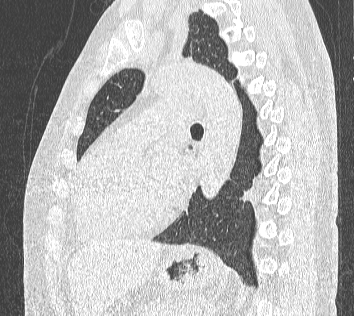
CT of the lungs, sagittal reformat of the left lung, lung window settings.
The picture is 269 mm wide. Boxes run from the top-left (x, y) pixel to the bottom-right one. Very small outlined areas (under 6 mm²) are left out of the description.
{"findings": "Two separate areas of tumor are outlined on this plane. The tumor lies within the lower left lung, toward the back. Part 1 measures about 6 x 3 mm. Part 2 measures about 5 by 3 mm. This plane passes near the tumor's edge.", "position": "Part 1. It lies within (242, 201) to (245, 208). Part 2. Its bounding box is (250, 179) to (253, 185)."}